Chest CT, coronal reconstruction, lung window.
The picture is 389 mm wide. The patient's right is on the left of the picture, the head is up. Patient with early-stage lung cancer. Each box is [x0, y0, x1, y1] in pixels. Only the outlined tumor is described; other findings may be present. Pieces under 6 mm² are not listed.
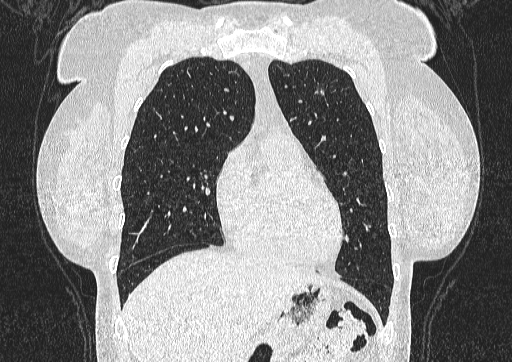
- Findings: This plane shows a nodule within the upper left lung, with aerated lung around it, about 10 x 8 mm.
- Position: [315, 86, 324, 98].
- Impression: In keeping with the known early-stage lung cancer.